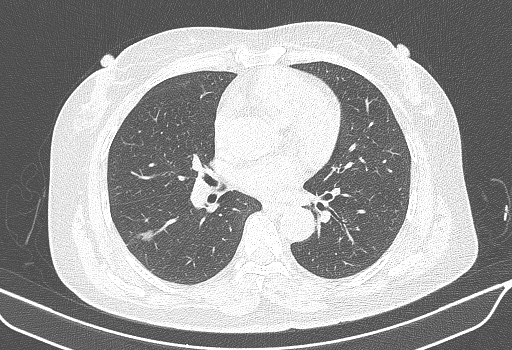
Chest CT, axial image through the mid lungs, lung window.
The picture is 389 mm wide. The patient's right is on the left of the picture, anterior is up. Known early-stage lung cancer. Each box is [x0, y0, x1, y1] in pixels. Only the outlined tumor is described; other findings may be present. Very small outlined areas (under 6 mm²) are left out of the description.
FINDINGS: Nodule in the mid right lung, surrounded by aerated lung, posteriorly, about 15 x 10 mm in this plane. Location on the image: [136, 230, 154, 242].
Summary: In keeping with the known early-stage lung cancer.